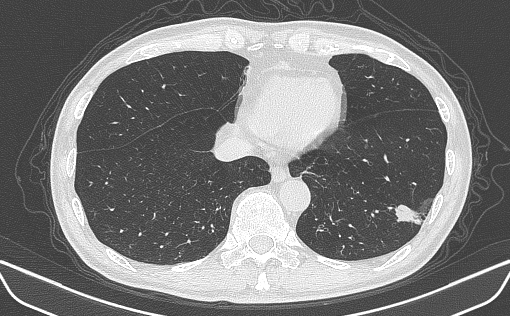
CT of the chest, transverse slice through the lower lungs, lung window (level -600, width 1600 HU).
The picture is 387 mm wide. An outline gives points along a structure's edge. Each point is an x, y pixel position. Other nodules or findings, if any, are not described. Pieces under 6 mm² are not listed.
On this image: This slice shows a nodule within the lower left lung, toward the back, about 24 by 15 mm. Its outline runs through 402,204 407,206 408,208 412,208 416,212 419,213 423,221 422,224 419,225 416,222 414,223 408,220 407,221 397,220 396,218 397,215 395,211 397,206.
Impression: Concerning for primary lung cancer.